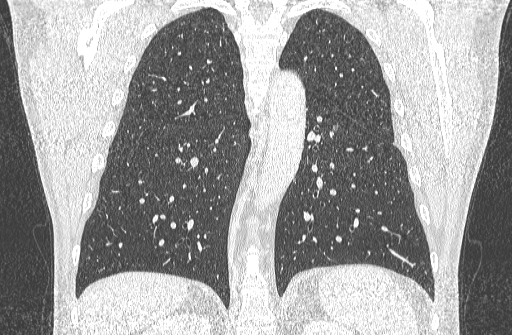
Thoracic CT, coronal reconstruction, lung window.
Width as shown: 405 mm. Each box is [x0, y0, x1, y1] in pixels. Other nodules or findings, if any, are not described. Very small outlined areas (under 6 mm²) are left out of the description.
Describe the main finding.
This plane shows a nodule in the mid left lung, surrounded by aerated lung, about 8 x 6 mm. Only the margin of the tumor lies in this plane.
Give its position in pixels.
It lies within [331, 124, 338, 133].